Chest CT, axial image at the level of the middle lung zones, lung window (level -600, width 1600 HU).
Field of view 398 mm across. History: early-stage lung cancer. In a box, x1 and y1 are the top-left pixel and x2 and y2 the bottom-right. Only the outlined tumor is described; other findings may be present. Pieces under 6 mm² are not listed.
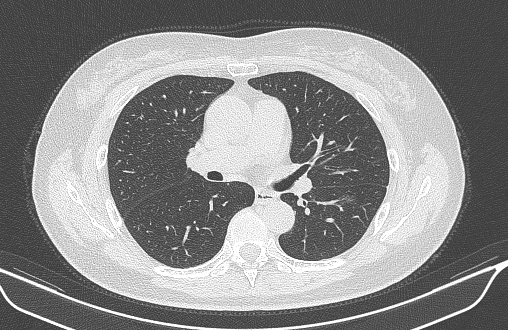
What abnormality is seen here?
Nodule in the mid left lung, surrounded by aerated lung, about 14 by 10 mm in this plane. In keeping with the known early-stage lung cancer.
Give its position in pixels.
It lies within x1=339 y1=194 x2=355 y2=205.